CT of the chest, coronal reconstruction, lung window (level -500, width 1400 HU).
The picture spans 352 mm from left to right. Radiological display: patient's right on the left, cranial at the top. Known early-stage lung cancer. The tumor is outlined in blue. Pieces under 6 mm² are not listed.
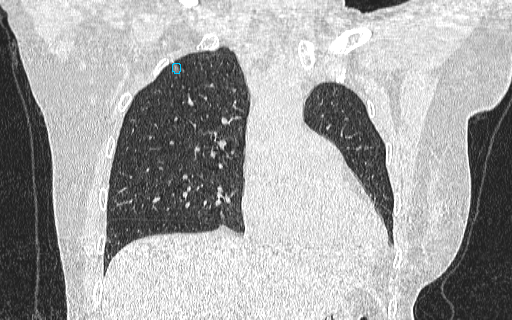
On this image: There is a nodule in the upper right lung, measuring about 7 by 6 mm on this plane. Only the margin of the tumor lies in this plane.